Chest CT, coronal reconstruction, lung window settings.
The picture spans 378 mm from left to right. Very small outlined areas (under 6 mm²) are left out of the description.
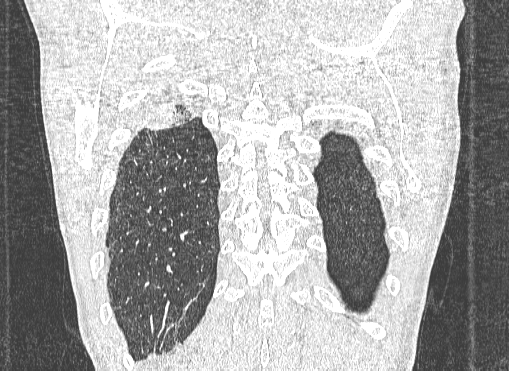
Mass in the right lung, about 35 by 22 mm in this plane. Only the margin of the tumor lies in this plane.